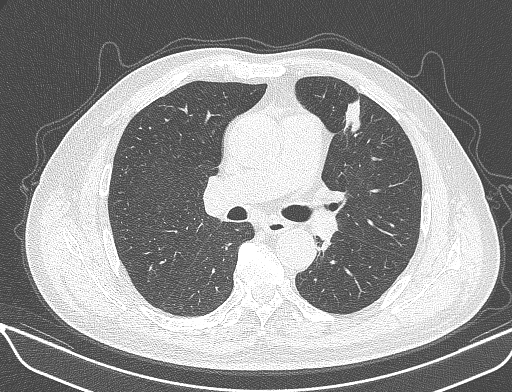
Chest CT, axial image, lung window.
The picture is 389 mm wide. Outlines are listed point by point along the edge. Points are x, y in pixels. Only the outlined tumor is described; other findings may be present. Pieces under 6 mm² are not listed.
There is a solid nodule within the mid left lung, with aerated lung around it, anteriorly, measuring about 29 x 15 mm on this slice. Its edge follows (353, 98) (357, 100) (360, 106) (359, 109) (361, 112) (358, 118) (360, 119) (356, 125) (359, 128) (361, 127) (362, 129) (354, 135) (352, 135) (349, 132) (350, 129) (349, 128) (345, 127) (346, 108) (348, 103). Concerning for primary lung cancer.